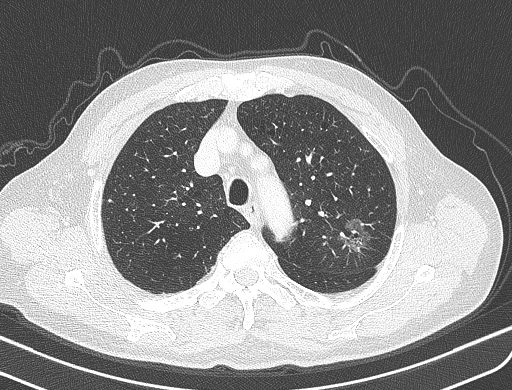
Chest CT, 4 axial slices from top to bottom, lung window (level -600, width 1500 HU).
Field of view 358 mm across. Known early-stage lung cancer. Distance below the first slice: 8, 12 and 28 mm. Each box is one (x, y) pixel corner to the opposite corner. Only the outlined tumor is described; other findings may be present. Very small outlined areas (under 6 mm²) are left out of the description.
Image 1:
Lesion within the upper left lung, with aerated lung around it, toward the back, about 2.5 x 2.3 cm in this plane. It lies within (337, 217) to (370, 251).
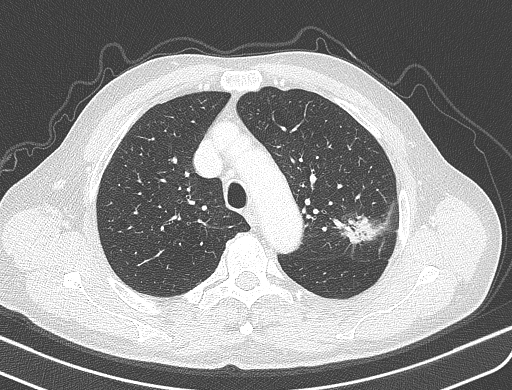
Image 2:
It measures about 34 by 23 mm on this slice. Position: (332, 215) to (377, 244).
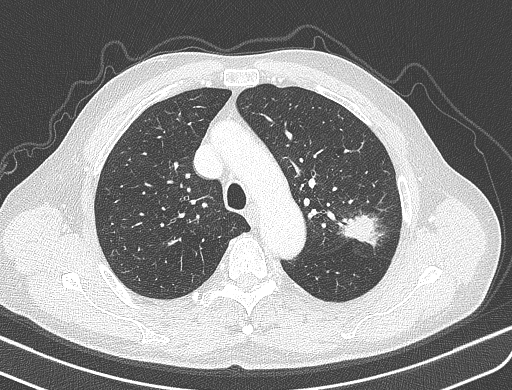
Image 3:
At this level it is about 38 by 24 mm. Position: (334, 213) to (384, 247).
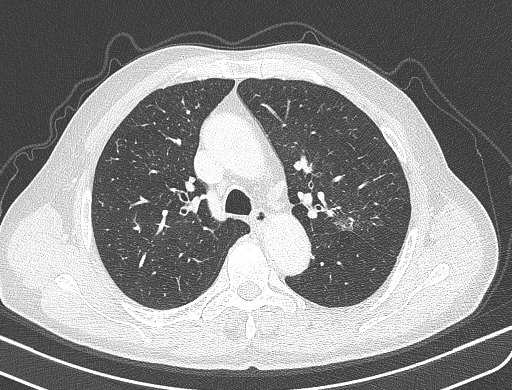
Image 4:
There is a lesion within the left lung, with aerated lung around it, measuring about 2.5 x 1.1 cm on this slice. This slice lies near the lower end of the tumor. Its bounding box is (335, 218) to (370, 233).
Summary: The solid mass measures 3.8 x 2.4 cm at its widest and spans 37 mm craniocaudally. This is the known early-stage lung cancer.